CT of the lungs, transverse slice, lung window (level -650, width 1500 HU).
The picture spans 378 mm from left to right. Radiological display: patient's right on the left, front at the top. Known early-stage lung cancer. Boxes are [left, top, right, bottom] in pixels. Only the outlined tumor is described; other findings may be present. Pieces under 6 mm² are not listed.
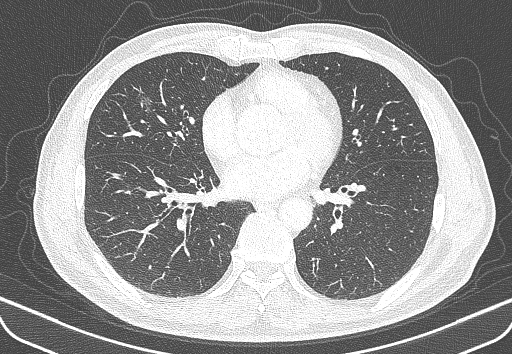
This slice shows a lesion within the lower right lung, with aerated lung around it, anteriorly, about 2.2 x 1.7 cm. This slice lies near the lower end of the tumor. Location on the image: [140, 95, 166, 117].